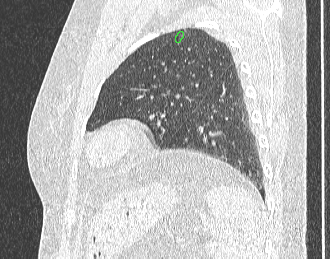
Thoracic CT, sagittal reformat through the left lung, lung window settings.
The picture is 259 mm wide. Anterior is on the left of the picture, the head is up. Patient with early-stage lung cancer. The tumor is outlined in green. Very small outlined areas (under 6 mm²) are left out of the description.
Findings: Nodule in the upper left lung, surrounded by aerated lung, about 8 x 5 mm in this plane. This plane passes near the tumor's edge.